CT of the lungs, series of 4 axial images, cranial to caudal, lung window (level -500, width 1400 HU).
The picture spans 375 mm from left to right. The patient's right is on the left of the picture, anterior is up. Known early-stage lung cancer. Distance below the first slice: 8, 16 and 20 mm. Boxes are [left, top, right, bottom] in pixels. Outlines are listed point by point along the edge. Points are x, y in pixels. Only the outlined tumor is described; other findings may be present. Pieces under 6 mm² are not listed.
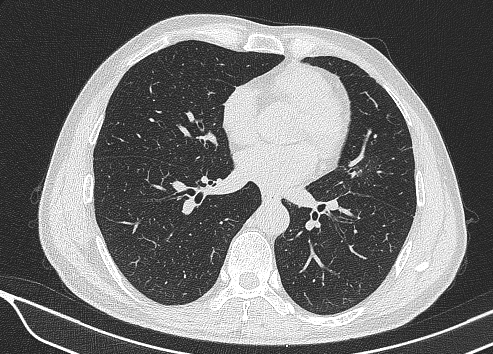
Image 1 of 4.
The outlined tumor is cut in two separate parts on this slice. The tumor lies within the left lung, with aerated lung around it. Part 1 measures about 14 x 8 mm. Part 2 measures about 11 x 6 mm. The tumor is larger on the slices below. Part 1. Its outline runs through 361,154 364,154 367,159 359,165 352,166 351,162 355,161. Part 2. It lies within [350, 169, 363, 177].
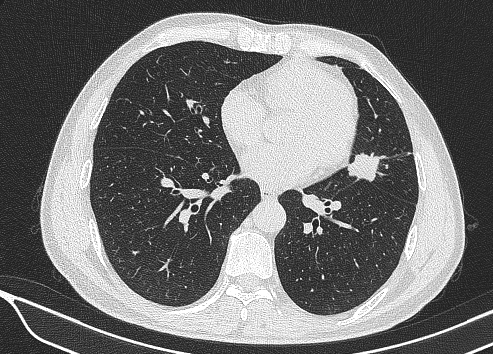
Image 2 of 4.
Solid nodule in the left lung, surrounded by aerated lung, about 26 by 24 mm in this plane. Its bounding box is [347, 153, 379, 183].
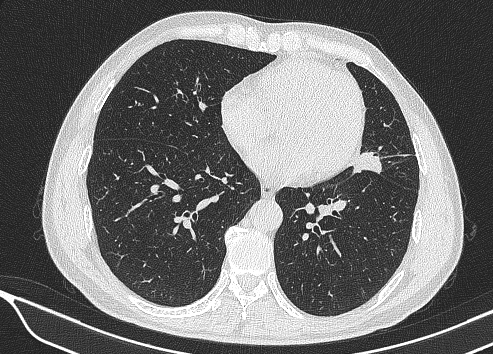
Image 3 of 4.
This slice shows a solid nodule in the left lung, about 24 by 19 mm. Position: [353, 152, 381, 173].
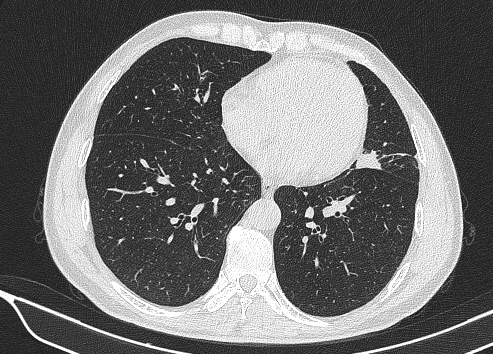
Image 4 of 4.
Solid nodule within the lower left lung, about 2.3 x 1.8 cm in this plane. Its bounding box is [354, 149, 383, 171].
Summary: The solid nodule measures 26 x 24 mm at its widest and spans 26 mm craniocaudally. In keeping with the known early-stage lung cancer.